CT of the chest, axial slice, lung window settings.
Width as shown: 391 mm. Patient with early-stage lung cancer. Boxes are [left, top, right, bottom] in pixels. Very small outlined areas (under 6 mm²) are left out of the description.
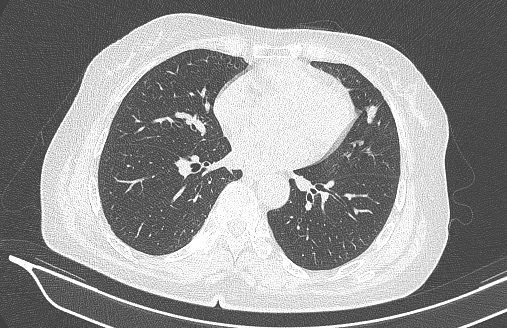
Description: A solid nodule is seen in the left lung, surrounded by aerated lung, toward the front; it measures about 1.6 x 1.1 cm here. It lies within [363, 106, 377, 125].
IMPRESSION: In keeping with the known early-stage lung cancer.